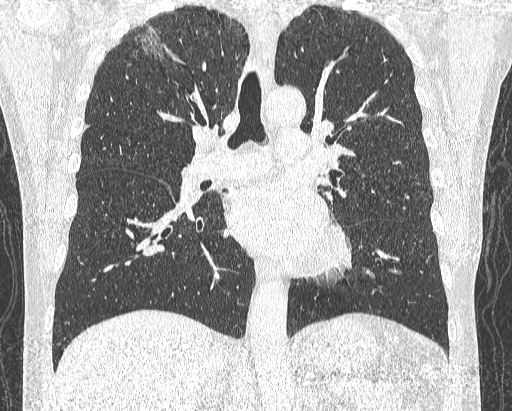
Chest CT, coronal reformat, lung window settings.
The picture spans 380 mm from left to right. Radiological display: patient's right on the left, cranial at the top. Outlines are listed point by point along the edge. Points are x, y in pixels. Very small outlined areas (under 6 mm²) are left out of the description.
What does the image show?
This plane shows a mass in the upper right lung, surrounded by aerated lung, about 35 x 28 mm. Primary lung cancer should be considered.
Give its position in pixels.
Outline: 150,23 151,27 157,28 158,34 156,37 162,40 161,49 164,48 164,43 164,48 167,47 171,50 170,57 164,56 162,58 162,68 160,58 155,57 154,54 134,54 134,50 139,46 136,39 146,33.